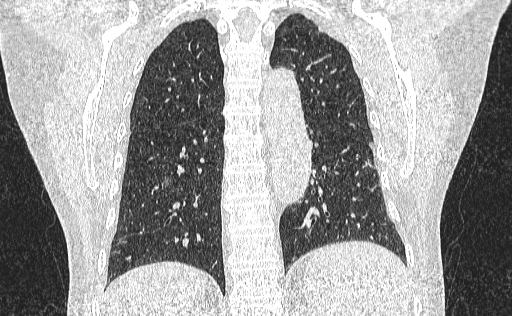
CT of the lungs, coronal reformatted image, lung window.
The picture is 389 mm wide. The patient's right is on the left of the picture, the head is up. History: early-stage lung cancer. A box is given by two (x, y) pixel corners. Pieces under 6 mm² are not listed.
Nodule in the lower right lung, surrounded by aerated lung, about 14 by 12 mm in this plane. Location on the image: (160, 175)-(173, 190). In keeping with the known early-stage lung cancer.